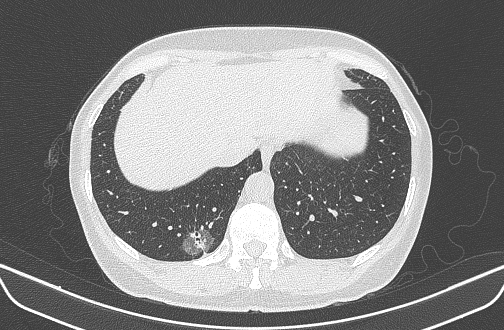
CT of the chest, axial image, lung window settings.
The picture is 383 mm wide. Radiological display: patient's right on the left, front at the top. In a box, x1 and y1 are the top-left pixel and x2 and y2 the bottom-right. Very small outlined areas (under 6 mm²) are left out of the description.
- Findings: This slice shows a nodule within the lower right lung, toward the back, about 2.5 x 2.1 cm.
- Position: x1=183 y1=230 x2=211 y2=255.
- Impression: Concerning for primary lung cancer.